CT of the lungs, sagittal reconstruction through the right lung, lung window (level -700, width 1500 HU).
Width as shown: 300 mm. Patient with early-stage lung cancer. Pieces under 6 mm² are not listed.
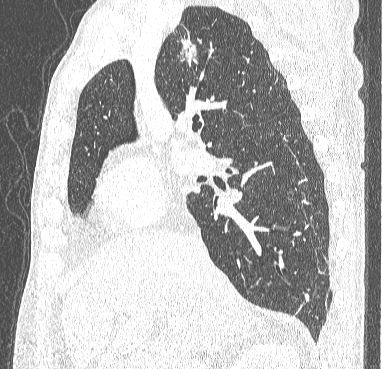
This plane shows a lesion in the upper right lung, surrounded by aerated lung, about 23 x 16 mm. This is the known early-stage lung cancer.